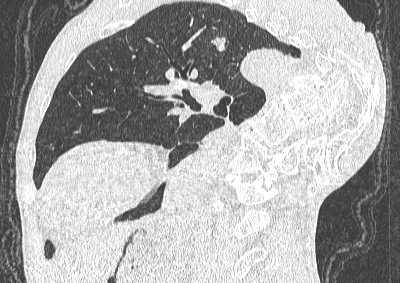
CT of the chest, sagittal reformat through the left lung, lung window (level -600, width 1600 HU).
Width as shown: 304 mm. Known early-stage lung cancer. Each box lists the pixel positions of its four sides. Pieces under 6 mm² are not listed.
- Findings: This plane shows a nodule in the upper left lung, surrounded by aerated lung, about 1.3 x 1.1 cm.
- Position: left=214, top=38, right=227, bottom=52.
- Impression: In keeping with the known early-stage lung cancer.